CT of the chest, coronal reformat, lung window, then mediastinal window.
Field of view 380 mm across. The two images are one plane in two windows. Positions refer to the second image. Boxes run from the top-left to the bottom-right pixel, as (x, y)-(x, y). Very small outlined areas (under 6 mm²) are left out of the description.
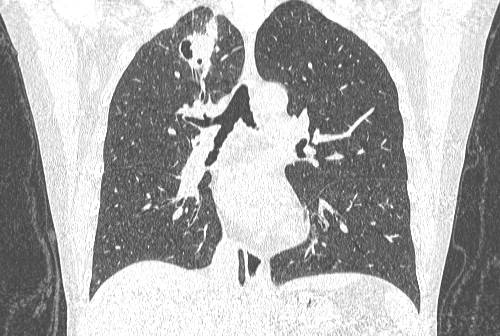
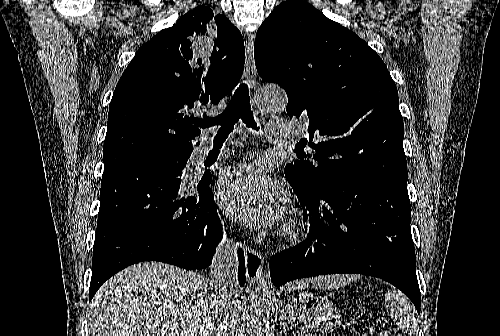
This plane shows a mass in the upper right lung, about 4.3 x 2.9 cm. Position: (179, 18)-(218, 69). Suspicious for primary lung cancer.